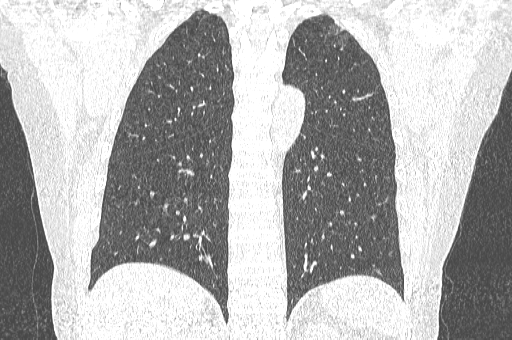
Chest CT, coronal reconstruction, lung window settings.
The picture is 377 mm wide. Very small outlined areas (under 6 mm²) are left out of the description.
- Findings: There is a ground-glass nodule within the upper left lung, measuring about 1.8 x 1.6 cm on this plane.
- Impression: Suspicious for primary lung cancer.